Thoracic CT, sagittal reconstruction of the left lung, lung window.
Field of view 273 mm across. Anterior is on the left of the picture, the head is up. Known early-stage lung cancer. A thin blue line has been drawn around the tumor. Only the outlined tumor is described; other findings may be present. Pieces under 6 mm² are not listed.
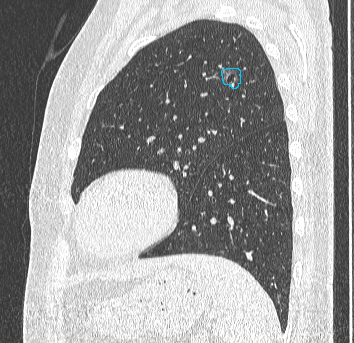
FINDINGS: There is a nodule within the upper left lung, with aerated lung around it, toward the back, measuring about 17 x 15 mm on this plane.
Impression: This is the known early-stage lung cancer.